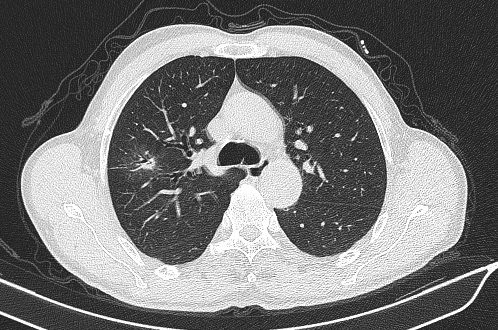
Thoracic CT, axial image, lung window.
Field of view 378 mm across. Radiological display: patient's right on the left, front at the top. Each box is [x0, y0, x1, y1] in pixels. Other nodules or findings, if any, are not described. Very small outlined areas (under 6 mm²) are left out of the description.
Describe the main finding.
The outlined tumor is cut in two separate parts on this slice. The tumor lies in the right lung, surrounded by aerated lung. Part 1 measures about 22 x 16 mm. Part 2 measures about 5 by 5 mm. Concerning for primary lung cancer.
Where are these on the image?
Part 1. It lies within [134, 153, 158, 173]. Part 2. Its bounding box is [160, 166, 165, 172].